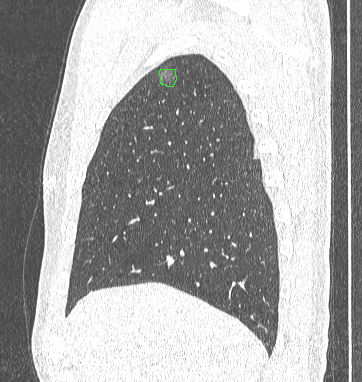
CT of the chest, sagittal reformat through the right lung, lung window.
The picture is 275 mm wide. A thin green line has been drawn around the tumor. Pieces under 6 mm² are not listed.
Ground-glass nodule within the upper right lung, with aerated lung around it, about 1.5 x 1.4 cm in this plane. Suspicious for primary lung cancer.